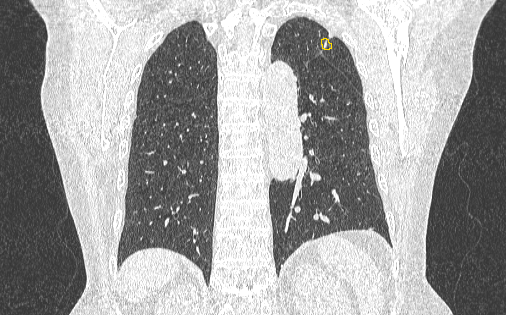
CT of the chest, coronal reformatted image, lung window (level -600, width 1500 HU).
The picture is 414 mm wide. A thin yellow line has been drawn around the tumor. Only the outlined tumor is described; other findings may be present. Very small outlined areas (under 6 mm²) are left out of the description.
Description: There is a nodule in the upper left lung, surrounded by aerated lung, measuring about 10 x 7 mm on this plane. This plane passes near the tumor's edge.